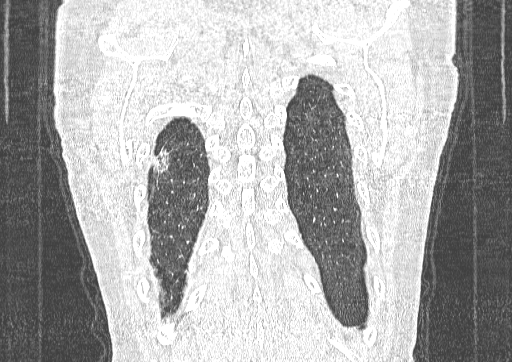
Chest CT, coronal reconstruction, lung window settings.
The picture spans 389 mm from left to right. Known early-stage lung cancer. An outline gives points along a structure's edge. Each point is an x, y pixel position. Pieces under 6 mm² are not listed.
{"findings": "This plane shows a nodule within the mid right lung, about 2.1 x 1.5 cm.", "position": "160,151 168,151 169,153 168,171 167,173 163,174 152,173 151,168 154,165 155,158 159,156.", "impression": "In keeping with the known early-stage lung cancer."}